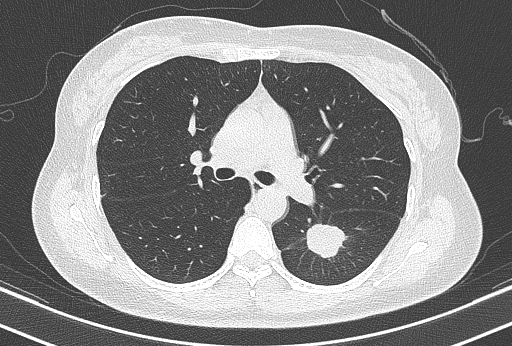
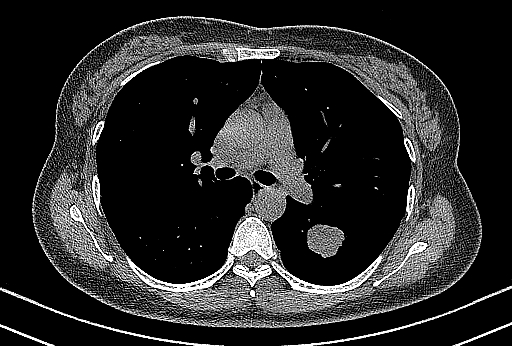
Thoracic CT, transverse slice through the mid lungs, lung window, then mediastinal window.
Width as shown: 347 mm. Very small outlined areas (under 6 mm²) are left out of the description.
{"findings": "Solid nodule within the mid left lung, with aerated lung around it, toward the back, about 27 by 25 mm in this plane.", "appearance": "It has a median density of about 25 HU.", "impression": "Primary lung cancer should be considered."}